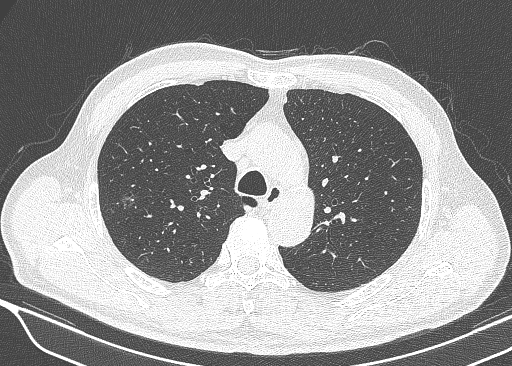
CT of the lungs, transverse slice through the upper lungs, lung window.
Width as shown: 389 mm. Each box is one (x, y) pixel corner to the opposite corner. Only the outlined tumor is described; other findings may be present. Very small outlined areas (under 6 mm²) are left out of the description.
Findings: There is a nodule within the upper right lung, with aerated lung around it, measuring about 13 x 10 mm on this slice. Its bounding box is (123, 193) to (135, 208).
Summary: Suspicious for primary lung cancer.